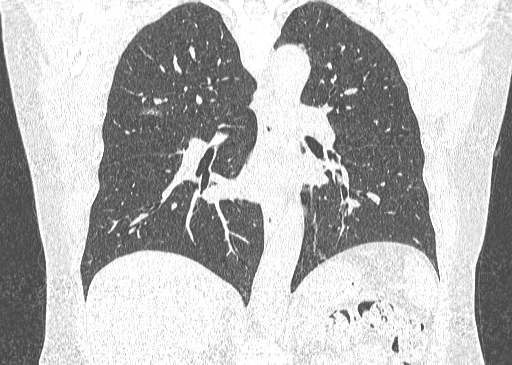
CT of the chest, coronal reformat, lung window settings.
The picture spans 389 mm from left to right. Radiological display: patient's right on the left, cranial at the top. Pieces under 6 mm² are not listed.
A nodule is seen within the right lung, with aerated lung around it; it measures about 20 by 12 mm here. Suspicious for primary lung cancer.